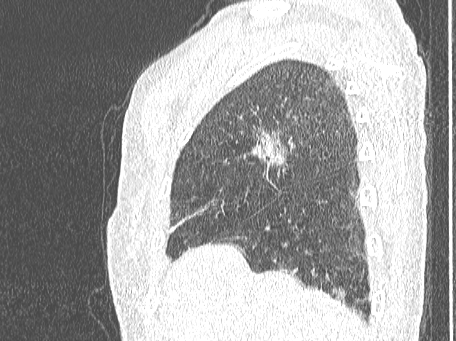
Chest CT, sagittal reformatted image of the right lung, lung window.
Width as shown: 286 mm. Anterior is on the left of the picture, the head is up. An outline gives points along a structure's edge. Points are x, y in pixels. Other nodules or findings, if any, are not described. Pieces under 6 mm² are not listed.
Description: There is a solid nodule within the mid right lung, with aerated lung around it, measuring about 26 by 22 mm on this plane. Outline: 263,134 269,134 274,139 279,137 281,143 284,144 286,148 285,162 282,164 281,170 279,171 274,170 270,166 269,168 266,168 251,152 251,148 256,146 257,140.
Impression: Suspicious for primary lung cancer.